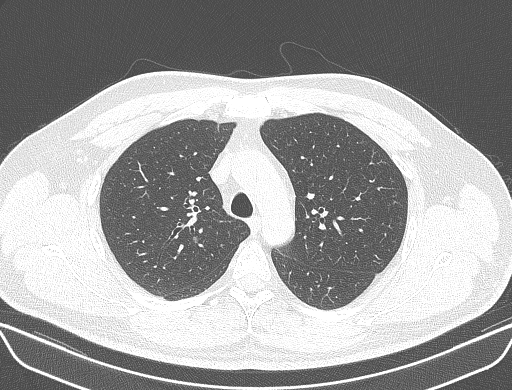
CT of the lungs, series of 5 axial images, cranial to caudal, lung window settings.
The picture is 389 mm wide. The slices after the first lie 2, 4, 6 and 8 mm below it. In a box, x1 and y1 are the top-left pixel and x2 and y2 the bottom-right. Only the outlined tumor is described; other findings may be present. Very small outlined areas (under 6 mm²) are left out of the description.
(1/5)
There is a nodule within the upper right lung, anteriorly, measuring about 9 x 8 mm on this slice. This slice lies near the upper end of the tumor. It lies within x1=216 y1=121 x2=224 y2=131.
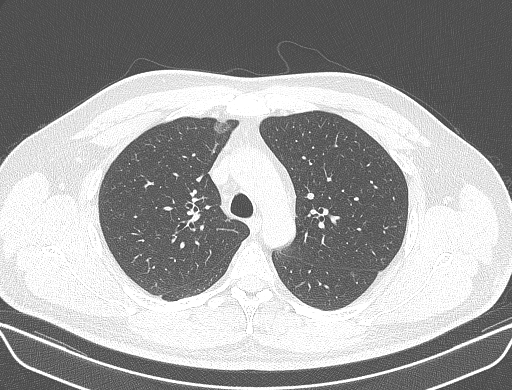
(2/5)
At this level it is about 1.4 x 1.1 cm. Its bounding box is x1=212 y1=120 x2=229 y2=133.
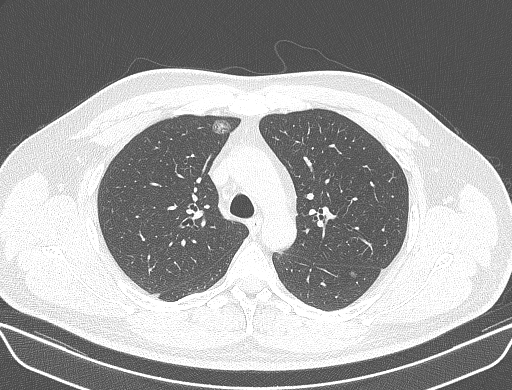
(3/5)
At this level it is about 15 x 12 mm. Its bounding box is x1=211 y1=119 x2=230 y2=134.
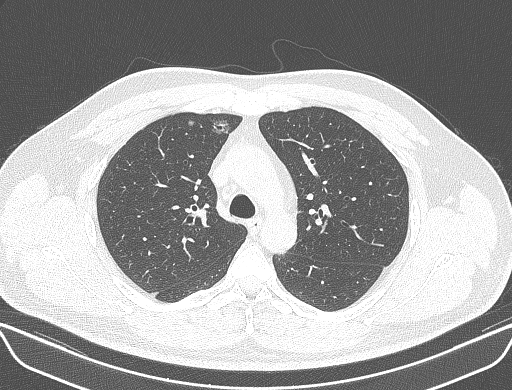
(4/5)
It measures about 1.5 x 1.2 cm on this slice. Position: x1=211 y1=119 x2=230 y2=134.
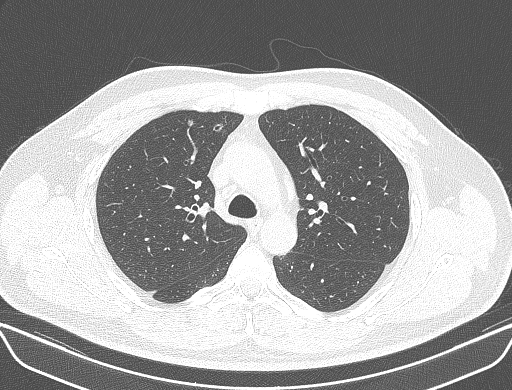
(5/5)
Nodule within the right lung, anteriorly, about 13 x 11 mm in this plane. It lies within x1=212 y1=120 x2=228 y2=133.
Impression: Nodule measuring 15 by 12 mm on its widest slice and 13 mm from top to bottom, volume about 1 mL. Suspicious for primary lung cancer.